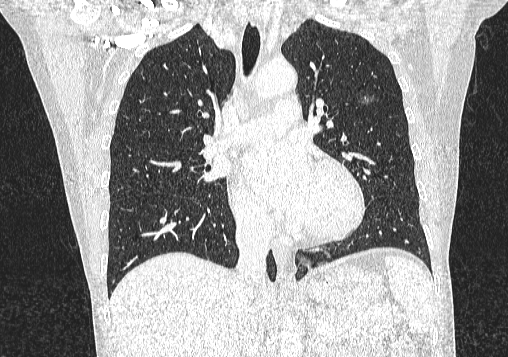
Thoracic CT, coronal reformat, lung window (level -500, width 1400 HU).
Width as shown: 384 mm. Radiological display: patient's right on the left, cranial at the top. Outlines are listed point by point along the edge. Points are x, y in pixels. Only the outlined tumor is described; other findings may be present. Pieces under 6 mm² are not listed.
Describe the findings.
A nodule is seen in the left lung, surrounded by aerated lung; it measures about 13 x 11 mm here. Concerning for primary lung cancer.
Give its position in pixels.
Its edge follows 362,94 372,95 373,101 371,105 369,104 366,106 362,104 361,100 358,104 357,99 358,98 360,99.